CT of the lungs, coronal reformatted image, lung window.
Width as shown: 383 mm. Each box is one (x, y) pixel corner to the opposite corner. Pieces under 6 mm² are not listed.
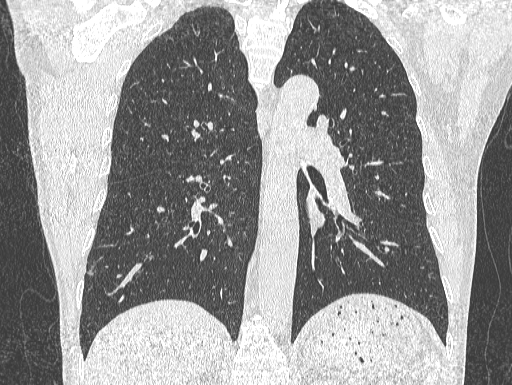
FINDINGS: Nodule within the lower right lung, with aerated lung around it, about 11 by 8 mm in this plane. Position: (88, 265) to (99, 276).
Conclusion: Concerning for primary lung cancer.